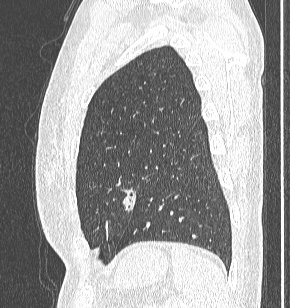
Chest CT, sagittal reformatted image through the left lung, lung window settings.
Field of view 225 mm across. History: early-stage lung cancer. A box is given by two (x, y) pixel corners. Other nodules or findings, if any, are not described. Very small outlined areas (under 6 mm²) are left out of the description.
Description: This plane shows a nodule within the lower left lung, with aerated lung around it, about 19 x 13 mm. Position: (122, 190)-(136, 211).
Impression: In keeping with the known early-stage lung cancer.